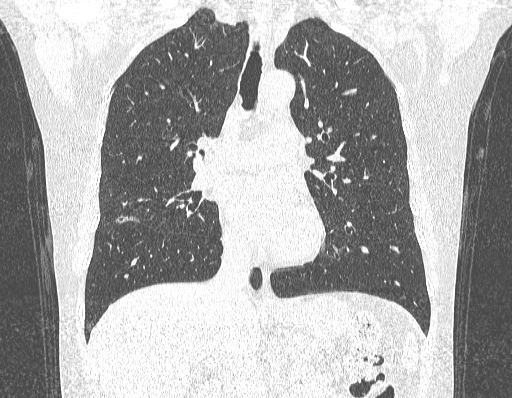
Thoracic CT, coronal reformatted image, lung window (level -700, width 1500 HU).
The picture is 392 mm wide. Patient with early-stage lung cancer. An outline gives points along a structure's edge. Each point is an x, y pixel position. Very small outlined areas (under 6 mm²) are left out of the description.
This plane shows a nodule within the right lung, with aerated lung around it, about 1.6 x 1.3 cm. Its edge follows 120,213 135,214 136,222 129,222 128,224 119,225 118,221. In keeping with the known early-stage lung cancer.